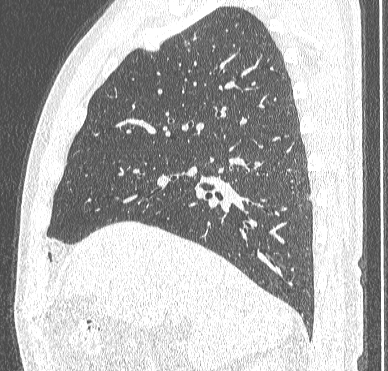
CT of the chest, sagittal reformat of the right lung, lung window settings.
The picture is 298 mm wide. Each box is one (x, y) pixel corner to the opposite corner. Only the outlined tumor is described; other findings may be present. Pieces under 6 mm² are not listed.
A nodule is seen within the upper right lung, with aerated lung around it, toward the front; it measures about 10 x 6 mm here. Only the margin of the tumor lies in this plane. It lies within (183, 39) to (190, 50).